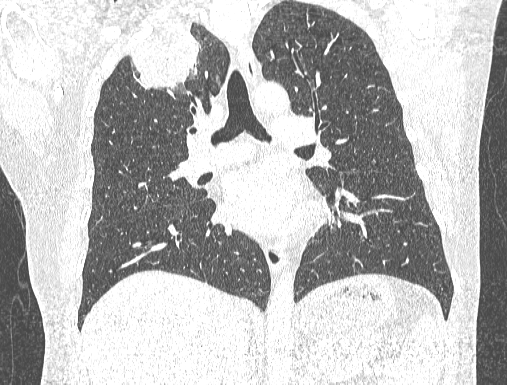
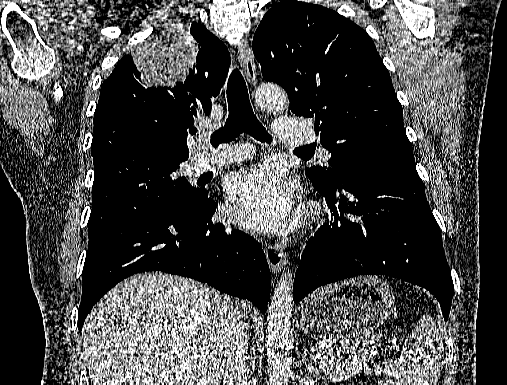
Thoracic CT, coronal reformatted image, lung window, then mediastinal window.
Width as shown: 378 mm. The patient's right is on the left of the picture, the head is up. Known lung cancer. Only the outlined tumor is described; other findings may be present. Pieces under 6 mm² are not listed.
- Findings: Solid mass in the upper right lung, about 5.6 x 4.7 cm in this plane.
- Appearance: It has a median CT number of about 45 HU.
- Impression: In keeping with the known lung cancer.